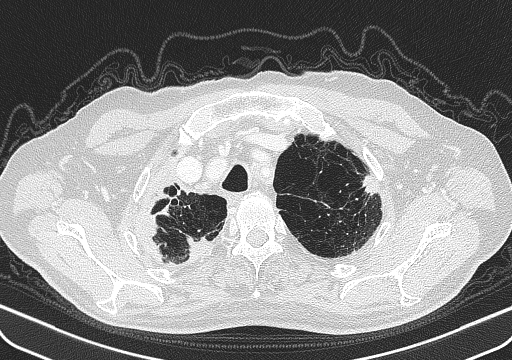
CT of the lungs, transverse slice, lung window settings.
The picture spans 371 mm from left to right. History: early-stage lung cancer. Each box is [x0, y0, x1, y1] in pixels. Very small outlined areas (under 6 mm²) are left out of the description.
A solid nodule is seen in the upper left lung; it measures about 19 by 13 mm here. Its bounding box is [362, 173, 380, 197]. In keeping with the known early-stage lung cancer.